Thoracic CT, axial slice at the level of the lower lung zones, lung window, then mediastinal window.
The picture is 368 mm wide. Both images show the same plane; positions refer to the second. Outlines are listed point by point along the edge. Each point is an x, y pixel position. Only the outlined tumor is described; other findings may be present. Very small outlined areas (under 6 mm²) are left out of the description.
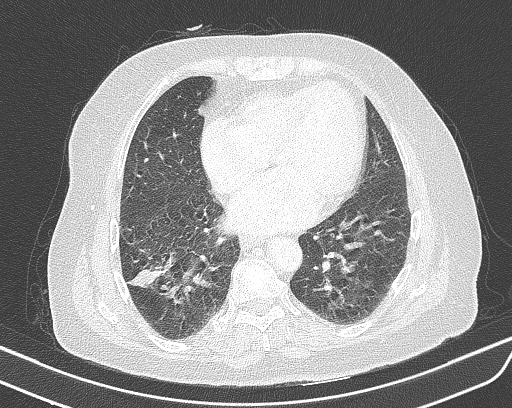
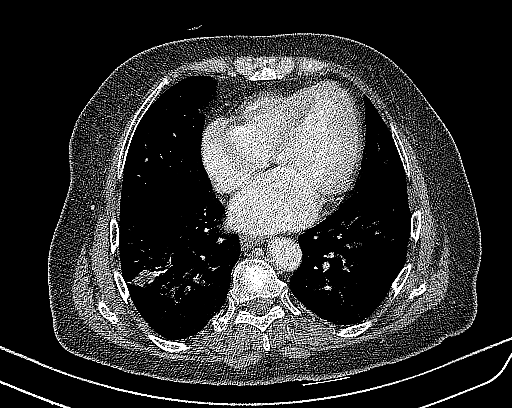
This slice shows a lesion within the lower right lung, with aerated lung around it, posteriorly, about 21 by 16 mm. The tumor is larger on the slices above. Outline: 143,268 157,269 161,273 160,281 157,283 152,283 145,290 138,288 134,283 136,274.